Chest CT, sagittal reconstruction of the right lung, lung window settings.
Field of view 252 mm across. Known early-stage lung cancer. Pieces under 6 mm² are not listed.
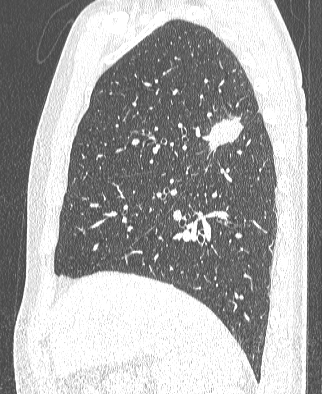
On this image: There is a solid mass in the right lung, surrounded by aerated lung, toward the back, measuring about 36 by 22 mm on this plane.
IMPRESSION: This is the known early-stage lung cancer.